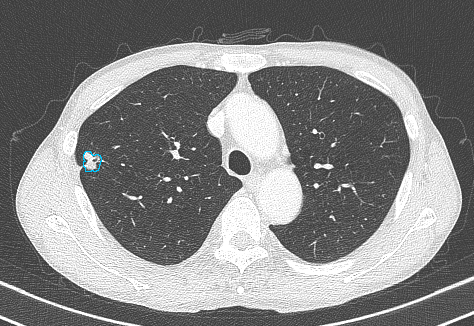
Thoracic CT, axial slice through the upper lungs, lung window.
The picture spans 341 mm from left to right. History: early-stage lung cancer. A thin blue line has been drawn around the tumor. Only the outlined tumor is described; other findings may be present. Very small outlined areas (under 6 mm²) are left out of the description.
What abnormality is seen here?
Nodule within the upper right lung, with aerated lung around it, about 15 by 14 mm in this plane. In keeping with the known early-stage lung cancer.